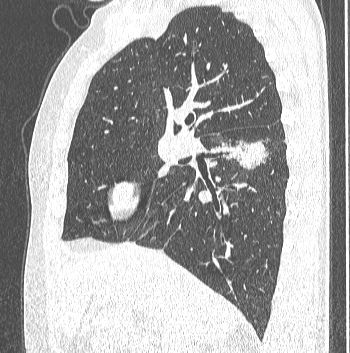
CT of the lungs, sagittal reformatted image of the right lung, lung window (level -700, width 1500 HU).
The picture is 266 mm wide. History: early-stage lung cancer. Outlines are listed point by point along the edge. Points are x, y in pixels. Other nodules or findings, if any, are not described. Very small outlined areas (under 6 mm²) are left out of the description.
{"findings": "A mass is seen within the mid right lung, with aerated lung around it, posteriorly; it measures about 37 by 25 mm here.", "position": "Its outline runs through 239,140 243,141 246,146 252,141 260,141 265,143 268,158 260,169 250,171 245,166 242,167 241,165 239,167 237,164 231,164 230,162 224,162 221,160 221,154 224,151 235,150 236,142.", "impression": "In keeping with the known early-stage lung cancer."}